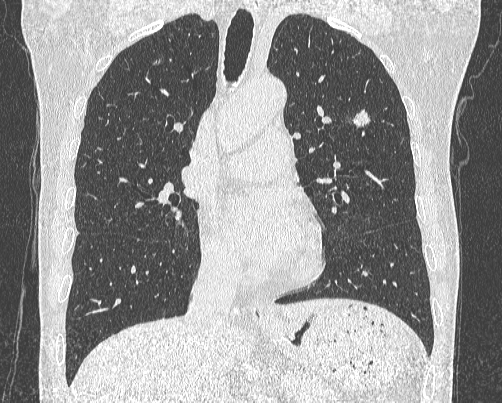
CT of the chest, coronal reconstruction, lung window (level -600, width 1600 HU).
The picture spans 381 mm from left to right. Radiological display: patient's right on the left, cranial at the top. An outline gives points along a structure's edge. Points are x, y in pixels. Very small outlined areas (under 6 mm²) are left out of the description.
On this image: A nodule is seen in the left lung, surrounded by aerated lung; it measures about 16 by 13 mm here. Outline: (361, 109) (364, 109) (367, 113) (369, 120) (367, 122) (366, 127) (355, 127) (353, 124) (353, 117).
IMPRESSION: Suspicious for primary lung cancer.